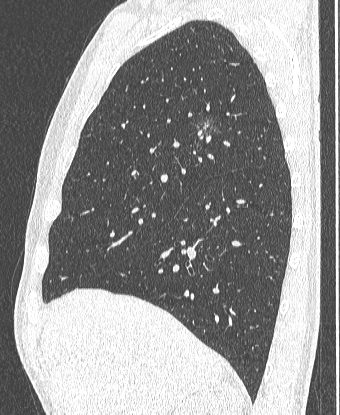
Chest CT, sagittal reformatted image through the right lung, lung window settings.
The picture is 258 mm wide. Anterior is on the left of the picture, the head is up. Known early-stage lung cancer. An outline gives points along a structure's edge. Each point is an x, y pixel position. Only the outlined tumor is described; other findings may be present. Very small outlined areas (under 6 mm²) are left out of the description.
Description: This plane shows a nodule within the right lung, with aerated lung around it, about 2.0 x 1.8 cm. Its edge follows (206, 113) (209, 113) (211, 116) (216, 117) (217, 132) (216, 135) (214, 135) (213, 137) (202, 135) (200, 132) (196, 131) (197, 122) (201, 118) (204, 118).
Impression: This is the known early-stage lung cancer.